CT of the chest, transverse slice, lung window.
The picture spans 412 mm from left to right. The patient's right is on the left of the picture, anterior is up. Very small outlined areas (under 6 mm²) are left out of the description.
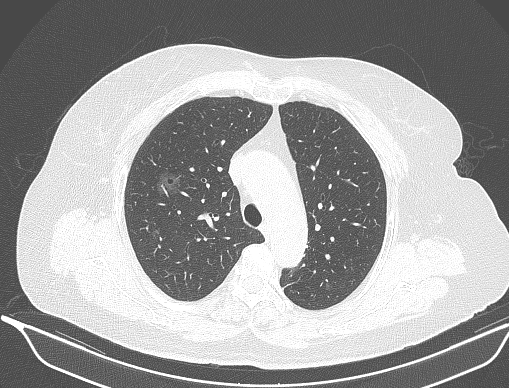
- Findings: Ground-glass nodule within the upper right lung, with aerated lung around it, about 2.2 x 2.0 cm in this plane.
- Impression: Suspicious for primary lung cancer.